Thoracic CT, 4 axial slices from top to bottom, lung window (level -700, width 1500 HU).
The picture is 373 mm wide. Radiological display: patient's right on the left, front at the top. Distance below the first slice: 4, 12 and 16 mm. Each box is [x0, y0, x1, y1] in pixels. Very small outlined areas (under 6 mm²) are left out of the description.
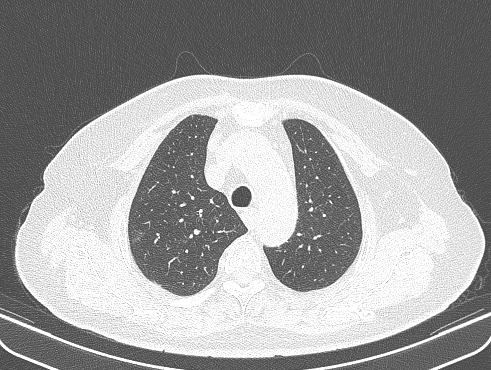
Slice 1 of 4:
There is a nodule within the upper right lung, with aerated lung around it, measuring about 10 x 10 mm on this slice. This slice lies near the upper end of the tumor. Location on the image: [133, 231, 144, 242].
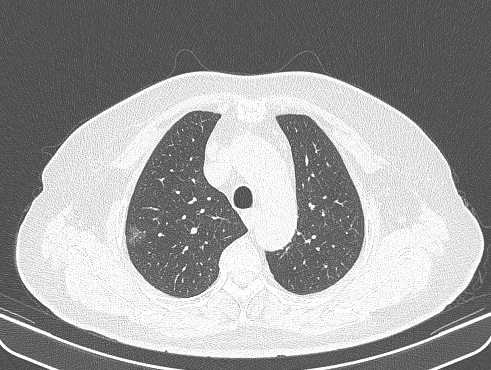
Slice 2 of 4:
A ground-glass nodule is seen within the upper right lung; it measures about 18 x 16 mm here. Position: [126, 226, 145, 245].
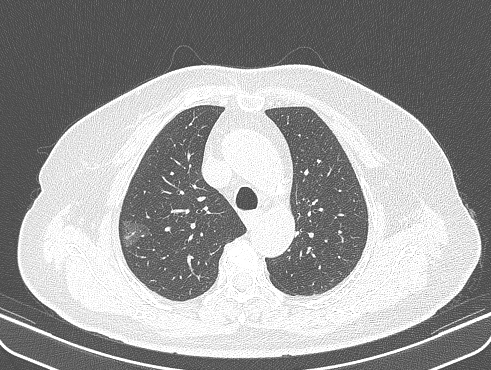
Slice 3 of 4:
At this level it is about 26 by 22 mm. Position: [120, 220, 150, 248].
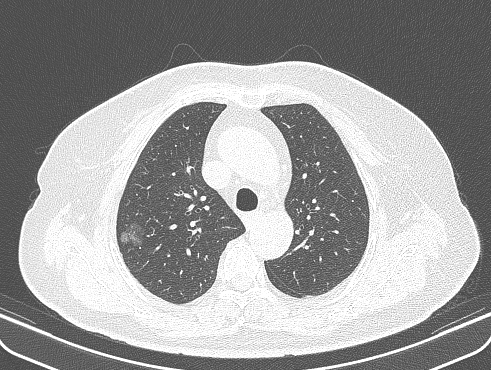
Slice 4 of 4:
There is a ground-glass nodule in the upper right lung, surrounded by aerated lung, measuring about 20 by 19 mm on this slice. Its bounding box is [121, 223, 144, 248].
Conclusion: The ground-glass nodule measures 26 x 22 mm at its widest and spans 22 mm craniocaudally. Primary lung cancer should be considered.